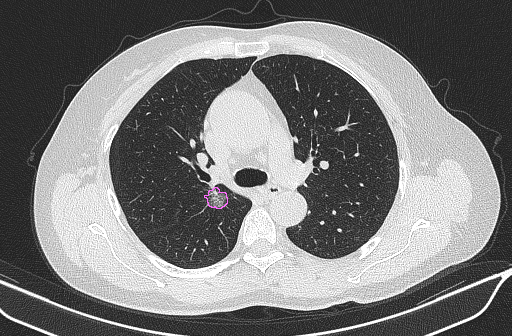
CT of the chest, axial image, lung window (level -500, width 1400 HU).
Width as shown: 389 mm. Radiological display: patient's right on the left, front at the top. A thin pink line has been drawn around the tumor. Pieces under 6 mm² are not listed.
On this image: This slice shows a nodule in the right lung, about 1.7 x 1.5 cm.
Summary: Suspicious for primary lung cancer.